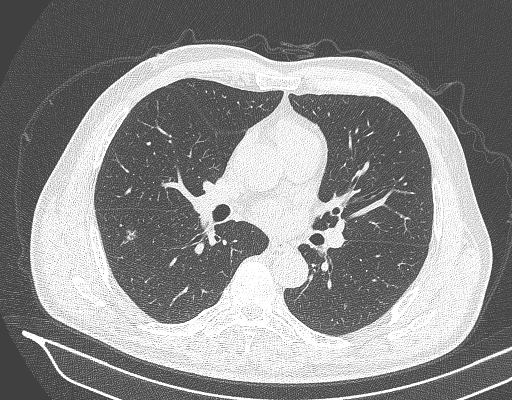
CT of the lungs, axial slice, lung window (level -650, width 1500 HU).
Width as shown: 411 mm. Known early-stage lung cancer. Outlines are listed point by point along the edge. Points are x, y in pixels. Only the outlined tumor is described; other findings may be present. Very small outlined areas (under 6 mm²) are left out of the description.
Findings: A nodule is seen in the mid right lung, surrounded by aerated lung; it measures about 13 by 10 mm here. Its outline runs through 129,230 131,231 133,230 135,232 136,238 130,243 128,242 126,243 123,240 126,235 125,233.
Impression: This is the known early-stage lung cancer.